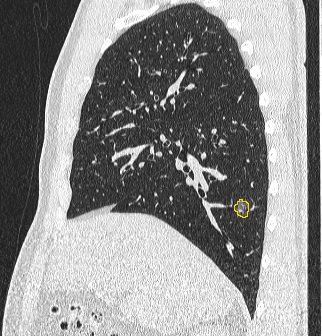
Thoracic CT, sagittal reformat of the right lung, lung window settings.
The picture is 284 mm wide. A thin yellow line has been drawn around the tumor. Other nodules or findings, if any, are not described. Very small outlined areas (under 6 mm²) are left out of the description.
Findings: Nodule in the lower right lung, surrounded by aerated lung, toward the back, about 15 x 12 mm in this plane.
Summary: Suspicious for primary lung cancer.